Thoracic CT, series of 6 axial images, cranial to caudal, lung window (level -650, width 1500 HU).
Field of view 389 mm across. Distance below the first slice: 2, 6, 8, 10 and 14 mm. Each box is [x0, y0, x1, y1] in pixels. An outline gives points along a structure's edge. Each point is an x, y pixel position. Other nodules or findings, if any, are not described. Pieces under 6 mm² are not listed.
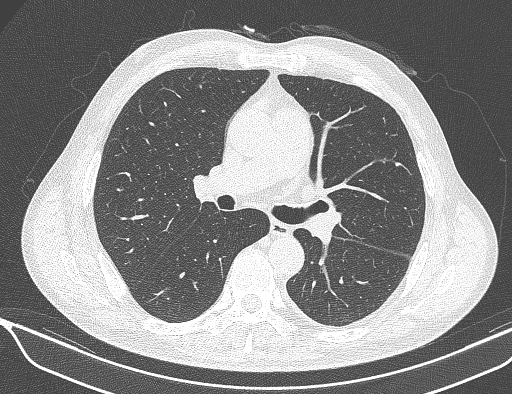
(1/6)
There is a nodule in the mid right lung, surrounded by aerated lung, toward the back, measuring about 15 by 9 mm on this slice. The tumor is larger on the slices below. Its edge follows 166,286 169,288 173,287 175,290 171,292 166,298 163,297 160,299 158,296 160,294 162,295 166,291 164,289.
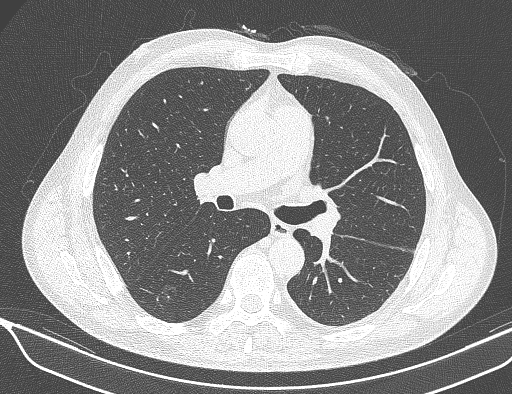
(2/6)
At this level it is about 17 by 13 mm. Location on the image: [157, 285, 176, 302].
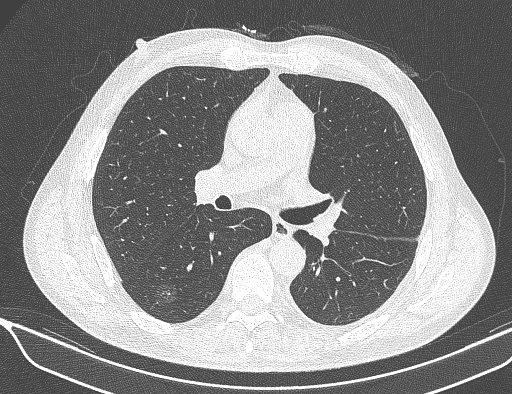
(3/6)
It measures about 19 x 16 mm on this slice. Location on the image: [153, 284, 176, 305].
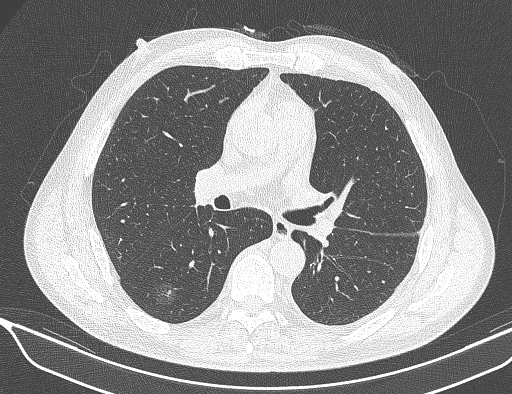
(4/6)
The ground-glass nodule measures about 21 by 18 mm here. Location on the image: [152, 283, 176, 306].
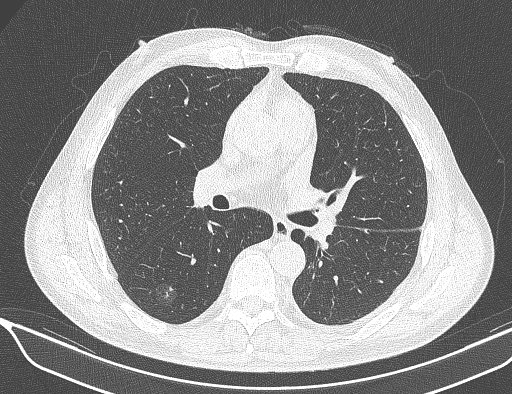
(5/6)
At this level it is about 1.9 x 1.6 cm. It lies within [153, 284, 177, 305].
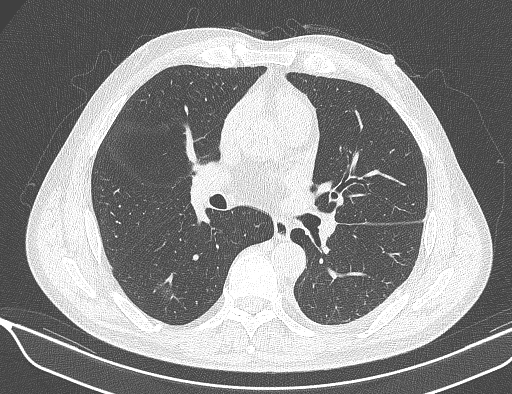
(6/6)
The nodule measures about 1.2 x 1.0 cm here. The tumor is larger on the slices above. Position: [160, 287, 172, 302].
Summary: Pure ground-glass nodule measuring 21 by 18 mm on its widest slice and 17 mm from top to bottom, volume about 2.4 mL. Concerning for primary lung cancer.